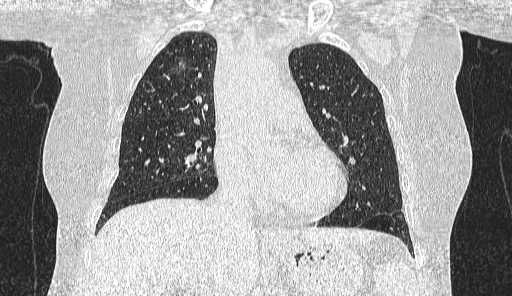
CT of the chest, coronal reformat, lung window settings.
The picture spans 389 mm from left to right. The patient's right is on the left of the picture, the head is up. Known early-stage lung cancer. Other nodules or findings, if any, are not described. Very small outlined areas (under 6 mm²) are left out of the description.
This plane shows a nodule in the upper right lung, surrounded by aerated lung, about 18 by 14 mm. In keeping with the known early-stage lung cancer.